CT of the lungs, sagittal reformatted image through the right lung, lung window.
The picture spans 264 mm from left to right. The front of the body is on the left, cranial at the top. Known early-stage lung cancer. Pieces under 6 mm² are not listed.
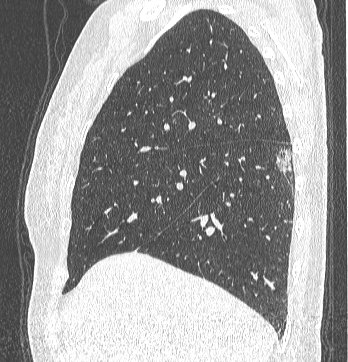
This plane shows a nodule within the mid right lung, posteriorly, about 19 x 16 mm. This is the known early-stage lung cancer.